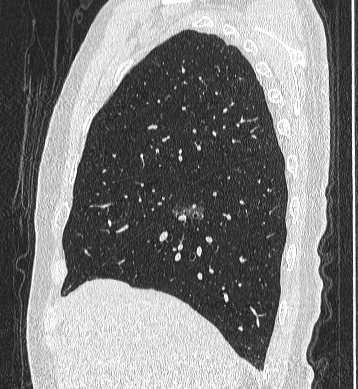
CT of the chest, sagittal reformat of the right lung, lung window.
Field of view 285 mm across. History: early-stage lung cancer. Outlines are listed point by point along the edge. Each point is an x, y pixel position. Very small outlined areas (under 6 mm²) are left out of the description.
Findings: There is a nodule in the right lung, surrounded by aerated lung, measuring about 24 x 19 mm on this plane. Its outline runs through (188, 202) (191, 202) (193, 205) (198, 205) (200, 207) (202, 207) (202, 214) (199, 221) (196, 221) (194, 219) (176, 220) (175, 211) (178, 209) (180, 205) (186, 205).
IMPRESSION: This is the known early-stage lung cancer.